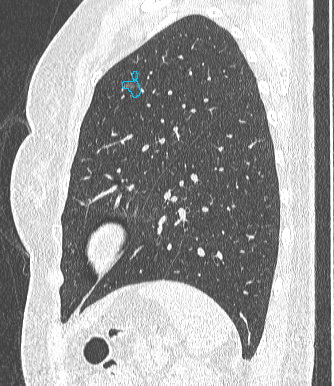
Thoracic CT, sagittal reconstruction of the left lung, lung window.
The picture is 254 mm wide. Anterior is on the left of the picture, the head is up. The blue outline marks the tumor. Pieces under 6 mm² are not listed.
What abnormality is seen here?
The outlined tumor is cut in two separate parts on this plane. The tumor lies in the upper left lung, surrounded by aerated lung. Part 1 measures about 15 by 10 mm. Part 2 measures about 5 by 3 mm. Only the margin of the tumor lies in this plane.